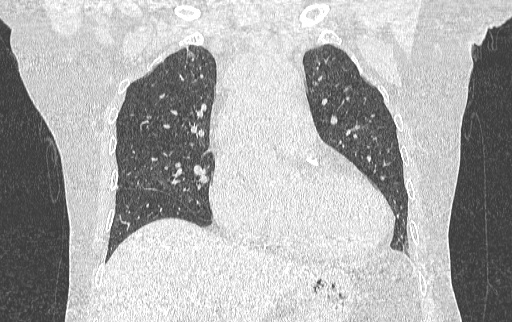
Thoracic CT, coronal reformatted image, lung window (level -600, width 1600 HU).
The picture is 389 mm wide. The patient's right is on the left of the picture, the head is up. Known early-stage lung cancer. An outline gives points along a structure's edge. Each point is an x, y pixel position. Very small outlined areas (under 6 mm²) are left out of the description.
FINDINGS: A nodule is seen within the upper right lung, with aerated lung around it; it measures about 9 by 7 mm here. Only the margin of the tumor lies in this plane. Its edge follows (188, 53) (190, 57) (193, 57) (194, 55) (195, 58) (193, 62) (188, 60) (187, 55).